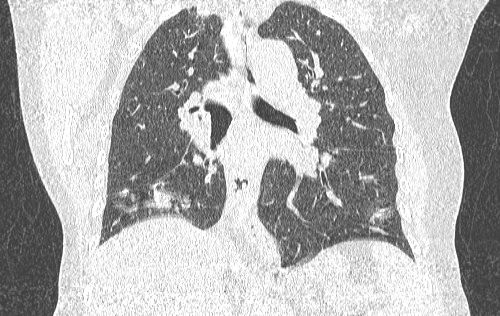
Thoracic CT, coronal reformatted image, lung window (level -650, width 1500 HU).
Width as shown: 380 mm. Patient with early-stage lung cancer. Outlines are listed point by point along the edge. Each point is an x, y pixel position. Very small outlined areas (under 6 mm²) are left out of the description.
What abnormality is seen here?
There is a nodule within the lower left lung, with aerated lung around it, measuring about 17 x 7 mm on this plane. This plane passes near the tumor's edge.
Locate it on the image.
Its outline runs through (381, 207) (387, 208) (387, 211) (385, 214) (383, 212) (380, 217) (377, 216) (374, 218) (374, 221) (370, 221) (369, 217) (372, 216) (375, 212) (377, 213).